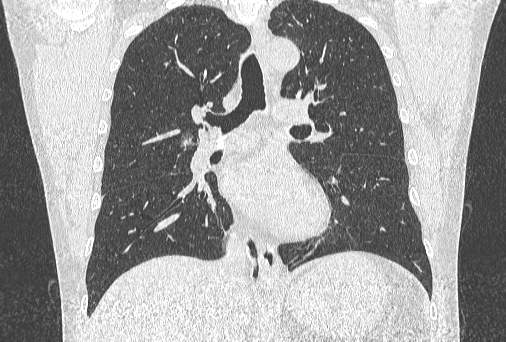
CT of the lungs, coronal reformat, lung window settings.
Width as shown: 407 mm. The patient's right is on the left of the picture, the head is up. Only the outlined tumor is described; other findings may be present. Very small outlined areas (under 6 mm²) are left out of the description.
- Findings: Nodule within the mid right lung, with aerated lung around it, about 1.7 x 1.4 cm in this plane.
- Impression: Primary lung cancer should be considered.